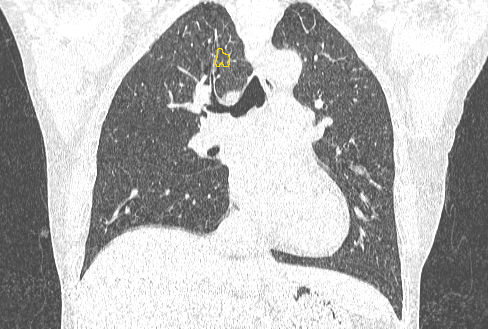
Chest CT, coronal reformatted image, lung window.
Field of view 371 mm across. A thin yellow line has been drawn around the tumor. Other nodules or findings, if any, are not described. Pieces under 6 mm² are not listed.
Nodule in the upper right lung, about 14 x 11 mm in this plane. Only the margin of the tumor lies in this plane.